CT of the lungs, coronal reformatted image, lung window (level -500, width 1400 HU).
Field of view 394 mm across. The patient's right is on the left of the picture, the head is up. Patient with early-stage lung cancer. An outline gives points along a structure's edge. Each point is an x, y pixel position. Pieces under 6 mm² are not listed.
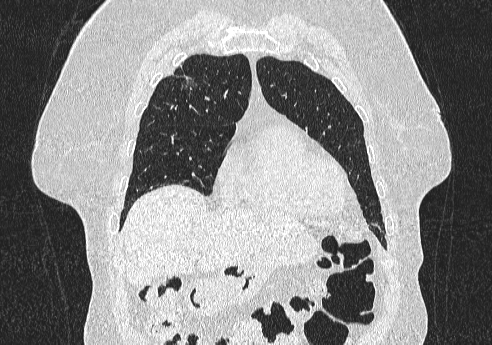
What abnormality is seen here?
Ground-glass nodule in the upper right lung, surrounded by aerated lung, about 23 by 10 mm in this plane. This is the known early-stage lung cancer.
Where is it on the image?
Outline: (179, 66) (183, 66) (183, 68) (186, 71) (186, 74) (188, 76) (192, 77) (193, 81) (196, 84) (195, 88) (188, 89) (185, 88) (183, 85) (183, 80) (179, 79) (179, 76) (181, 75).